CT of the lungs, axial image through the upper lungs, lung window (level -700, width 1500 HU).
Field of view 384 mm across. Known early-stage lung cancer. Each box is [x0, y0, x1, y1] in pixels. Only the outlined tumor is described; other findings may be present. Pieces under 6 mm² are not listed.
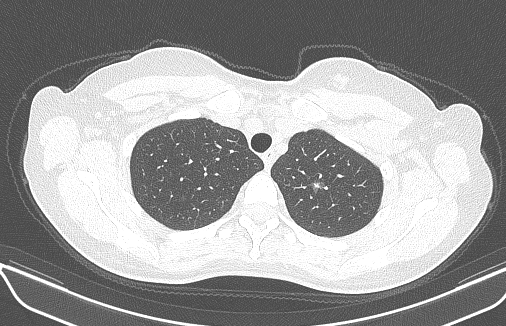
Nodule in the upper left lung, surrounded by aerated lung, about 12 x 10 mm in this plane. It lies within [311, 180, 325, 191]. In keeping with the known early-stage lung cancer.